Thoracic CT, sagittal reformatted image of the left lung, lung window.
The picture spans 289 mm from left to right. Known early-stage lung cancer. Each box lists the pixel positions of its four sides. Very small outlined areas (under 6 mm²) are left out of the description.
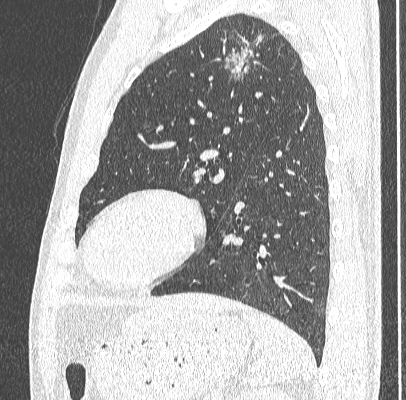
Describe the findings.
A nodule is seen in the upper left lung, surrounded by aerated lung; it measures about 33 by 20 mm here. In keeping with the known early-stage lung cancer.
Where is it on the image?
Position: left=224, top=38, right=253, bottom=80.